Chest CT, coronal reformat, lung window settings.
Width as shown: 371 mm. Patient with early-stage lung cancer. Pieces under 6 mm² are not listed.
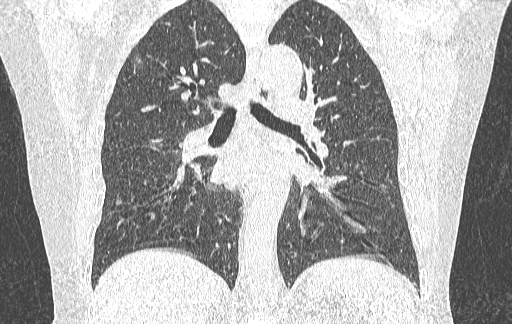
There is a ground-glass nodule within the upper right lung, with aerated lung around it, measuring about 16 x 11 mm on this plane. This is the known early-stage lung cancer.